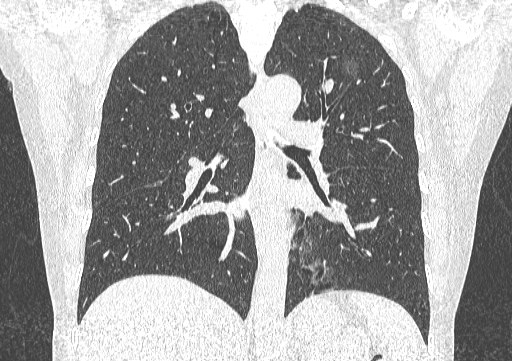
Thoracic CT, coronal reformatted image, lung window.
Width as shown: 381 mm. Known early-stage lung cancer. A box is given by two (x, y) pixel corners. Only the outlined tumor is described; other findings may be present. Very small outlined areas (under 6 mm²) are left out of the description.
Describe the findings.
Two separate areas of tumor are outlined on this plane. The tumor lies within the upper left lung, with aerated lung around it. Part 1 measures about 17 x 13 mm. Part 2 measures about 4 x 4 mm. Only the margin of the tumor lies in this plane.
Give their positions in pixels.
Part 1. Position: (341, 54)-(357, 76). Part 2. Its bounding box is (359, 58)-(363, 62).